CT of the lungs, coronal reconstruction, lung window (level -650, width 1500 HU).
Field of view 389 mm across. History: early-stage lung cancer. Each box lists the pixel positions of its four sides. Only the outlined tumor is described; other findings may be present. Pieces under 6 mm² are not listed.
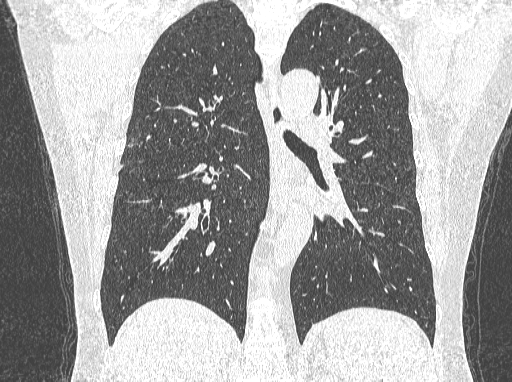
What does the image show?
Nodule within the mid right lung, about 1.2 x 1.0 cm in this plane. In keeping with the known early-stage lung cancer.
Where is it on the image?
It lies within left=128, top=136, right=141, bottom=146.